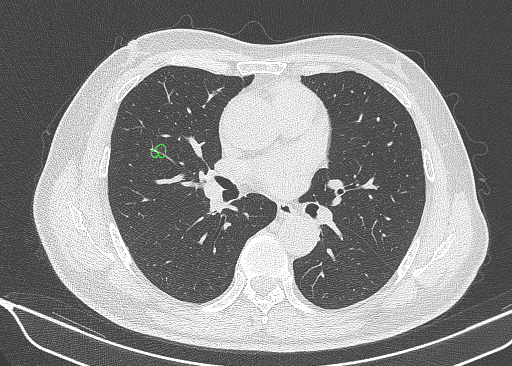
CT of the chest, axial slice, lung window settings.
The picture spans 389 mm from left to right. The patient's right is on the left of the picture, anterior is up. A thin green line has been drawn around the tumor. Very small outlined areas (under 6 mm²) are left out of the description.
There is a nodule within the mid right lung, with aerated lung around it, measuring about 11 x 9 mm on this slice. The tumor is larger on the slices below.